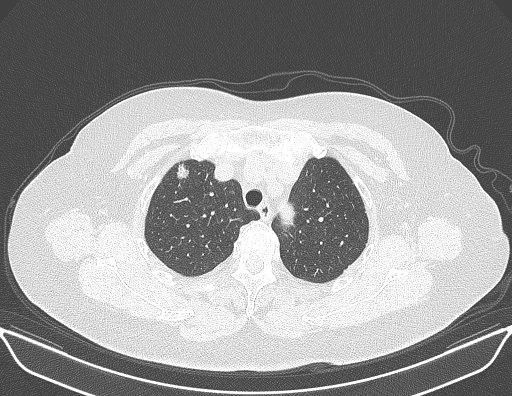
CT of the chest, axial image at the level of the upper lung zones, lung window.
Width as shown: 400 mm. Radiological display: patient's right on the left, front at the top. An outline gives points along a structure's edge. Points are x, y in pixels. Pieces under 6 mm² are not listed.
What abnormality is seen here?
There is a nodule within the upper right lung, with aerated lung around it, toward the front, measuring about 14 x 12 mm on this slice. Primary lung cancer should be considered.
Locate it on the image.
Its outline runs through 181,163 189,171 189,175 185,179 176,177 177,173 176,168.